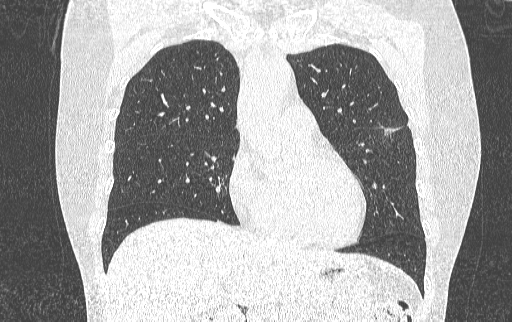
CT of the lungs, coronal reformat, lung window.
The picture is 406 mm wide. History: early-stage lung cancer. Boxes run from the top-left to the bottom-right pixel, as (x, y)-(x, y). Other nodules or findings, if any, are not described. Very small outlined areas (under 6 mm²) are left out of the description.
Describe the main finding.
There is a lesion in the mid left lung, surrounded by aerated lung, measuring about 10 by 7 mm on this plane. Only the margin of the tumor lies in this plane.
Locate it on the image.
Its bounding box is (385, 127)-(397, 133).